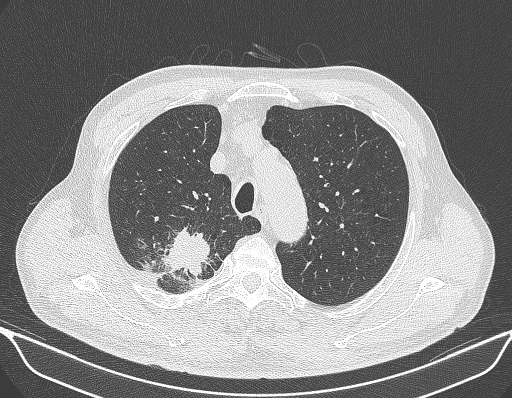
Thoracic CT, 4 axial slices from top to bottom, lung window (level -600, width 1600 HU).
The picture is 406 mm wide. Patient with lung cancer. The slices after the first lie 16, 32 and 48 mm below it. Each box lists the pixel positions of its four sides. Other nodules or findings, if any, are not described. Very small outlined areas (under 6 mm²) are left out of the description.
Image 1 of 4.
Two separate areas of tumor are outlined on this slice. The tumor lies within the upper right lung, with aerated lung around it, posteriorly. Part 1 measures about 4.2 x 3.6 cm. Part 2 measures about 14 x 12 mm. Part 1. Location on the image: left=164, top=229, right=211, bottom=276. Part 2. Its bounding box is left=149, top=261, right=165, bottom=275.
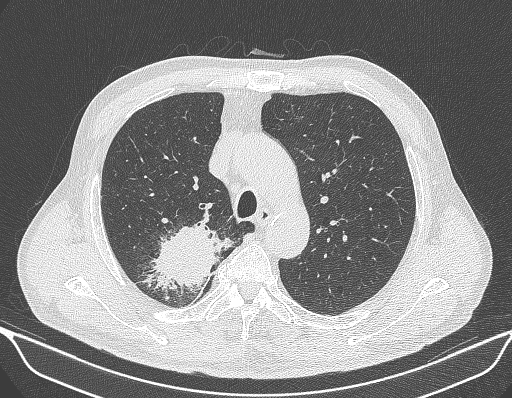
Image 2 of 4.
There is a solid mass within the upper right lung, posteriorly, measuring about 66 by 47 mm on this slice. Its bounding box is left=148, top=223, right=223, bottom=290.
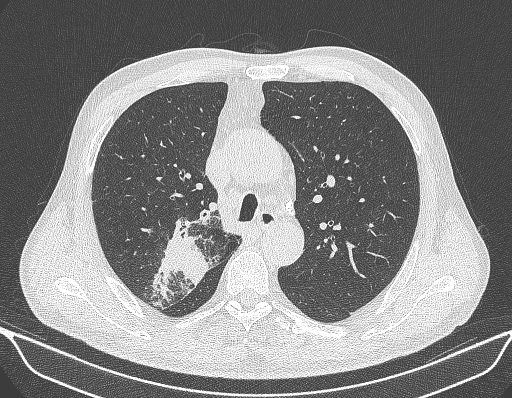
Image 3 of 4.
Solid mass in the right lung, surrounded by aerated lung, posteriorly, about 5.3 x 4.3 cm in this plane. Location on the image: left=152, top=232, right=211, bottom=286.
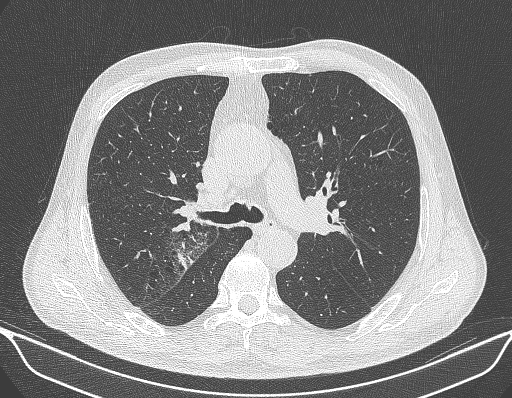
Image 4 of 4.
A lesion is seen within the mid right lung, with aerated lung around it, toward the back; it measures about 10 x 6 mm here. The tumor is larger on the slices above. Its bounding box is left=178, top=255, right=189, bottom=261.
IMPRESSION: Solid mass measuring 6.6 x 4.7 cm on its widest slice and 65 mm from top to bottom, volume about 69 mL. In keeping with the known lung cancer.